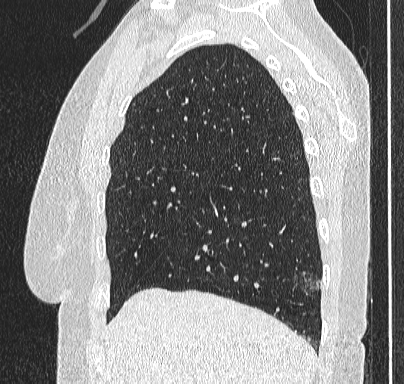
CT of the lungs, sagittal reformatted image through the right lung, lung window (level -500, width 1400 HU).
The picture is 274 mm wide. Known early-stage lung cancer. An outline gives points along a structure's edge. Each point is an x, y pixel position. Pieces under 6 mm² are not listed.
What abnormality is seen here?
There is a ground-glass nodule within the lower right lung, posteriorly, measuring about 21 x 16 mm on this plane. This is the known early-stage lung cancer.
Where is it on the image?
Outline: (300, 269) (308, 269) (318, 274) (320, 280) (320, 291) (316, 290) (314, 293) (311, 293) (310, 291) (306, 291) (303, 287) (299, 287) (298, 283) (294, 281) (294, 277).